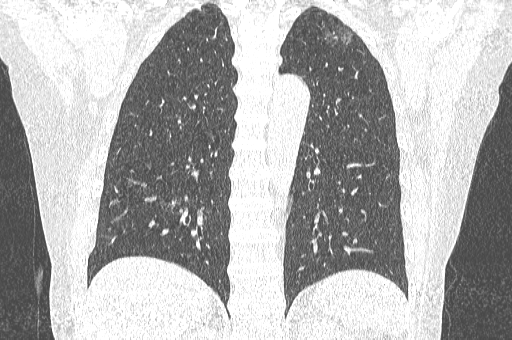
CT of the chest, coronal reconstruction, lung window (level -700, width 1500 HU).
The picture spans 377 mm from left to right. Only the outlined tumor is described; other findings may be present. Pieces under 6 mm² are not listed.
Findings: A ground-glass nodule is seen within the upper left lung; it measures about 23 by 20 mm here.
IMPRESSION: Suspicious for primary lung cancer.